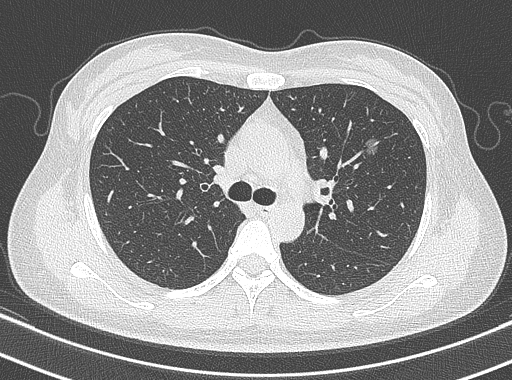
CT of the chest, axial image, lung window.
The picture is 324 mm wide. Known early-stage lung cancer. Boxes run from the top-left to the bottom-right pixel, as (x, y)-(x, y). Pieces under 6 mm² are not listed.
- Findings: Nodule in the left lung, surrounded by aerated lung, about 12 by 11 mm in this plane.
- Position: (362, 138)-(377, 154).
- Impression: This is the known early-stage lung cancer.